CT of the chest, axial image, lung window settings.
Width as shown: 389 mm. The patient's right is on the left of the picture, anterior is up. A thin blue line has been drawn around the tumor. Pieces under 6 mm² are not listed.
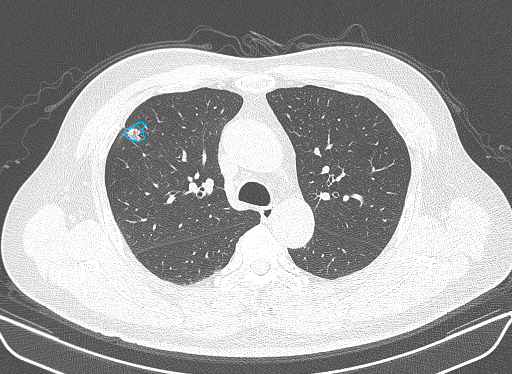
This slice shows a nodule within the right lung, with aerated lung around it, toward the front, about 16 x 12 mm. Primary lung cancer should be considered.